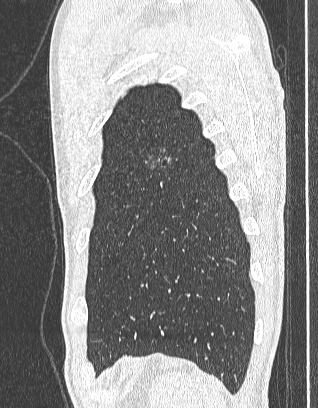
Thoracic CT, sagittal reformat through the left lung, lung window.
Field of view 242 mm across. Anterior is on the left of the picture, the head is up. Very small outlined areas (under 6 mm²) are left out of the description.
- Findings: A pure ground-glass nodule is seen in the mid left lung, surrounded by aerated lung; it measures about 1.9 x 1.3 cm here.
- Impression: Concerning for primary lung cancer.